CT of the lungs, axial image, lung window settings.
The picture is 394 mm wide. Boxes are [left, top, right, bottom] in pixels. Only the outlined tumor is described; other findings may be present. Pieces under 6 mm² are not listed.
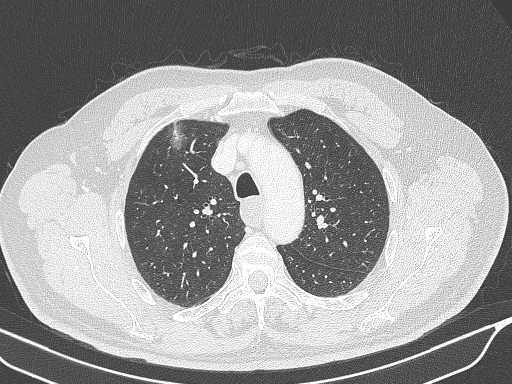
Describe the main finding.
There is a nodule within the upper right lung, with aerated lung around it, anteriorly, measuring about 19 by 14 mm on this slice. Concerning for primary lung cancer.
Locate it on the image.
It lies within [170, 127, 185, 149].